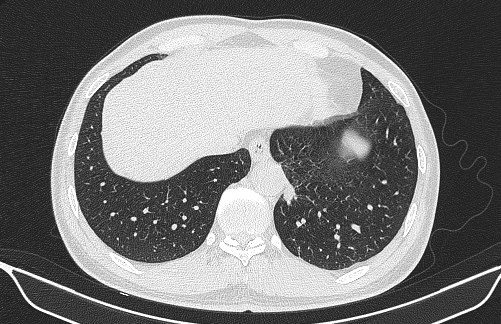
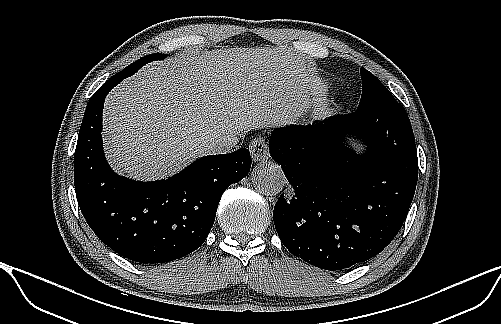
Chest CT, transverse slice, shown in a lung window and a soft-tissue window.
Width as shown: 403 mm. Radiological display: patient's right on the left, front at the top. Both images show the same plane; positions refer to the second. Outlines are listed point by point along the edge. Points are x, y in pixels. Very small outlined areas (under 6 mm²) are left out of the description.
- Findings: This slice shows a solid nodule within the lower left lung, about 17 by 12 mm.
- Position: Its edge follows (291, 183) (293, 185) (293, 189) (296, 193) (295, 195) (296, 196) (295, 195) (292, 196) (288, 202) (285, 202) (282, 199) (283, 191) (286, 186) (289, 188) (292, 185).
- Impression: Primary lung cancer should be considered.